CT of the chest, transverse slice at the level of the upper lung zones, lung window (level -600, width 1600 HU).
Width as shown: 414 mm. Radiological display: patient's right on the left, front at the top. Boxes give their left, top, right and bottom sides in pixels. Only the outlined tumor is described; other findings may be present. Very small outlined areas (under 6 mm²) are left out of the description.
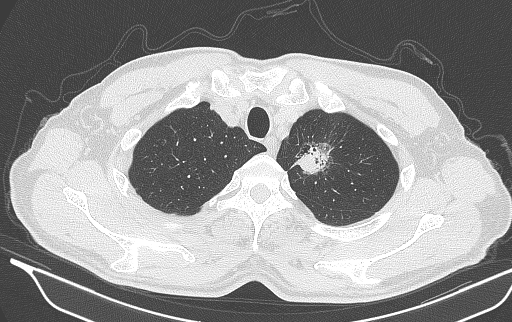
Description: There is a mass within the upper left lung, measuring about 35 by 28 mm on this slice. Location on the image: left=292, top=141, right=332, bottom=174.
Summary: Suspicious for primary lung cancer.